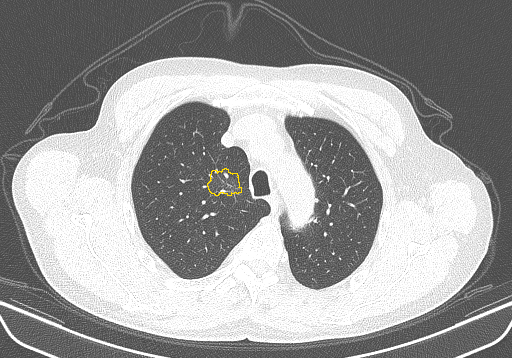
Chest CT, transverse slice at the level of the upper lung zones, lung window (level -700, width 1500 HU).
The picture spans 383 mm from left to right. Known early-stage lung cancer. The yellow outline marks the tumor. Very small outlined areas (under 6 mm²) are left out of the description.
On this image: Pure ground-glass nodule within the upper right lung, about 2.6 x 2.2 cm in this plane.
Summary: This is the known early-stage lung cancer.